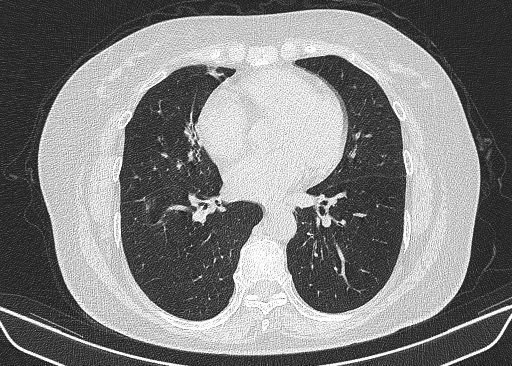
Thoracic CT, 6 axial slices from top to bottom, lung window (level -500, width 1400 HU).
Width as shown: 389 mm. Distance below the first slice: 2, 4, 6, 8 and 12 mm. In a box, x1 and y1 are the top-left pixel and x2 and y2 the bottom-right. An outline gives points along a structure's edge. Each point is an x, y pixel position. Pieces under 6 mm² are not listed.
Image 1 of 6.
This slice shows a nodule within the right lung, with aerated lung around it, about 14 x 8 mm. Location on the image: x1=144 y1=199 x2=157 y2=213.
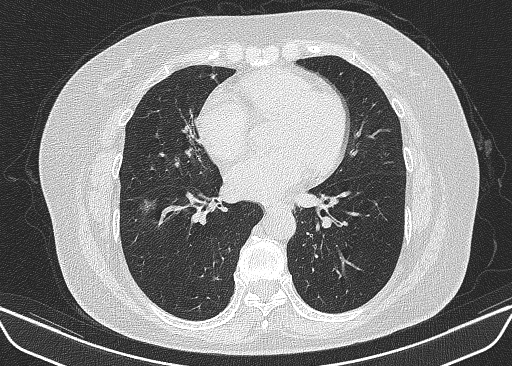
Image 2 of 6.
At this level it is about 1.8 x 1.2 cm.
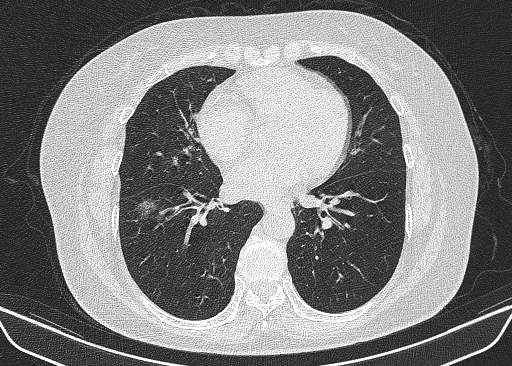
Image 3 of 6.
It measures about 21 x 13 mm on this slice.
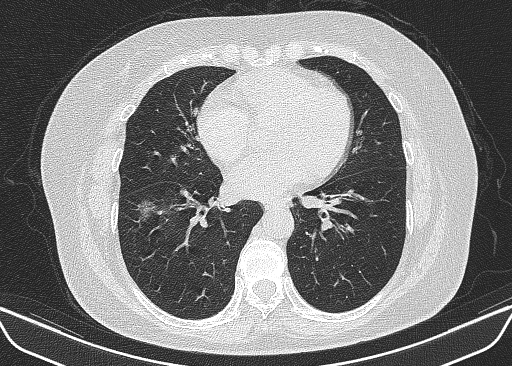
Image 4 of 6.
Two separate areas of tumor are outlined on this slice. The tumor lies in the right lung, surrounded by aerated lung. Part 1 measures about 1.8 x 1.7 cm. Part 2 measures about 4 by 3 mm. Part 1. Its edge follows 145,198 148,198 152,203 153,202 155,203 154,207 155,209 151,212 147,219 144,217 144,215 141,212 134,211 133,209 134,207 137,206 136,205 137,203 140,203. Part 2. Position: x1=155 y1=199 x2=158 y2=201.
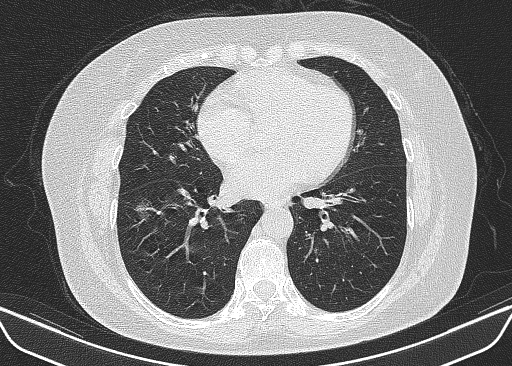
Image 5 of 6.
There is a nodule in the right lung, surrounded by aerated lung, measuring about 1.7 x 1.7 cm on this slice.
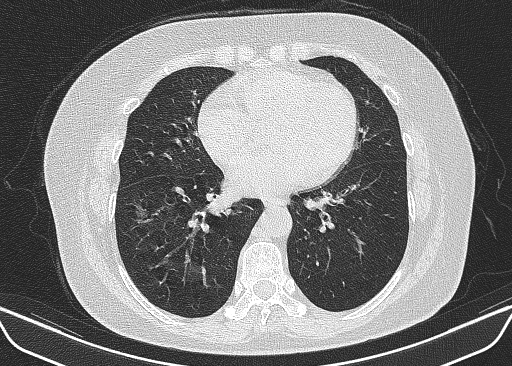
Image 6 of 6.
The outlined tumor is cut in two separate parts on this slice. The tumor lies in the right lung, surrounded by aerated lung. Part 1 measures about 1.4 x 1.0 cm. Part 2 measures about 4 x 3 mm. Part 1. It lies within x1=135 y1=203 x2=148 y2=219. Part 2. It lies within x1=147 y1=206 x2=149 y2=209.
Summary: The nodule measures 21 x 13 mm at its widest and spans 20 mm craniocaudally. Suspicious for primary lung cancer.